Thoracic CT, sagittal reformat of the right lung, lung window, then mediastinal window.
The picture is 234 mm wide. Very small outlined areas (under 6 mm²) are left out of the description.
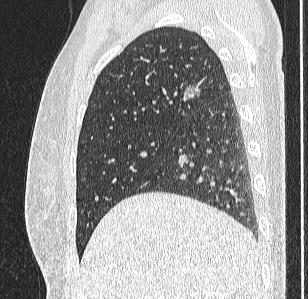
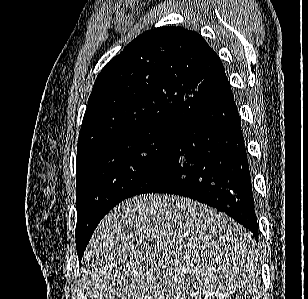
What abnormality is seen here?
A nodule is seen in the mid right lung, surrounded by aerated lung, toward the back; it measures about 18 x 13 mm here. Primary lung cancer should be considered.